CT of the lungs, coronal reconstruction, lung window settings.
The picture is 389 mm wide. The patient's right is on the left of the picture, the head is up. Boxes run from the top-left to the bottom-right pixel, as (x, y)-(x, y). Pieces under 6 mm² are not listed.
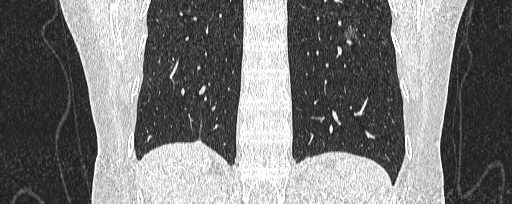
This plane shows a nodule in the upper left lung, surrounded by aerated lung, about 14 x 12 mm. Its bounding box is (344, 26)-(357, 42). Primary lung cancer should be considered.